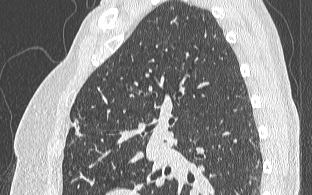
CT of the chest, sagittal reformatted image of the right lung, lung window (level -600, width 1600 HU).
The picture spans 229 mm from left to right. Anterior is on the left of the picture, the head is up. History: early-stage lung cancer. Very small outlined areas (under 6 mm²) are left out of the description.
{"findings": "A nodule is seen within the right lung, anteriorly; it measures about 1.8 x 1.2 cm here.", "impression": "In keeping with the known early-stage lung cancer."}